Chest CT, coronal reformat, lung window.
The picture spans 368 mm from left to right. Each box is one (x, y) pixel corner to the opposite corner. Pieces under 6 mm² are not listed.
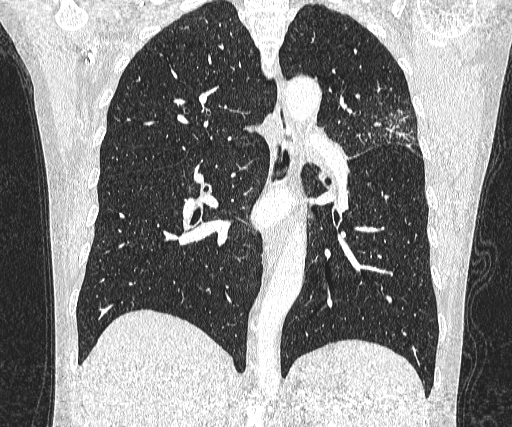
Two separate areas of tumor are outlined on this plane. The tumor lies within the left lung, with aerated lung around it. Part 1 measures about 5 x 4 mm. Part 2 measures about 3 by 3 mm. This plane passes near the tumor's edge. Part 1. Its bounding box is (402, 142) to (407, 146). Part 2. It lies within (397, 139) to (399, 142).